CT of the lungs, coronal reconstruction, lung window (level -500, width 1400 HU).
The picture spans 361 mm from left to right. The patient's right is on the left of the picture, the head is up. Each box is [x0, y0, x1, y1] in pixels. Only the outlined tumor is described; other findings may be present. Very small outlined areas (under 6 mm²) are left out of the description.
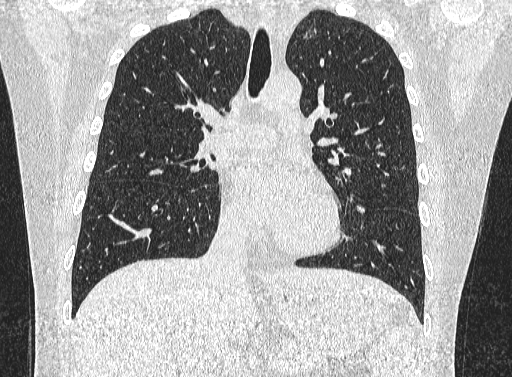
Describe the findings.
A nodule is seen in the upper left lung, surrounded by aerated lung; it measures about 10 by 8 mm here. Primary lung cancer should be considered.
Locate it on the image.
Location on the image: [307, 26, 316, 39].